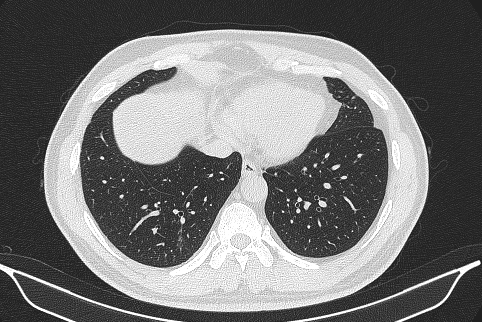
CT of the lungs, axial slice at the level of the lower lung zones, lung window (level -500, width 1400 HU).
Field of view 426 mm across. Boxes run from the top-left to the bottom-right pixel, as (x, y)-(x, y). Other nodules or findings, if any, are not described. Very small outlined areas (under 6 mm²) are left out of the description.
On this image: This slice shows a nodule within the lower right lung, with aerated lung around it, posteriorly, about 12 x 10 mm. Location on the image: (177, 236)-(185, 247).
IMPRESSION: Primary lung cancer should be considered.